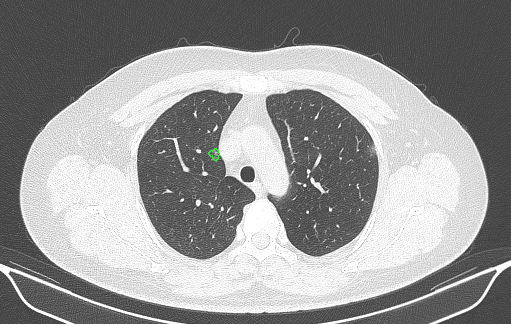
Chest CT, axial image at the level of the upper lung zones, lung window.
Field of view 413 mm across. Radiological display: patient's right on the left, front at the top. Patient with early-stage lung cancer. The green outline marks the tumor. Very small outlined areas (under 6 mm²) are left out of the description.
On this image: A nodule is seen in the upper right lung; it measures about 9 x 8 mm here. The tumor is larger on the slices above.